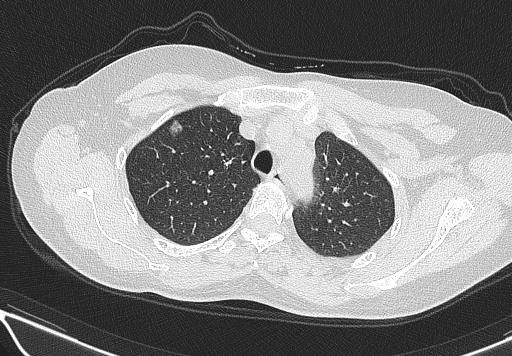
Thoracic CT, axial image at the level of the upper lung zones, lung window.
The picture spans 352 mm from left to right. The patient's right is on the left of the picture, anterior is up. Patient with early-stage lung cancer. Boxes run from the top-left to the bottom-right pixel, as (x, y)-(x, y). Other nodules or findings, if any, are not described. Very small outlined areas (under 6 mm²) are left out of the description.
- Findings: A nodule is seen in the upper right lung, surrounded by aerated lung, anteriorly; it measures about 12 x 9 mm here.
- Position: (169, 120)-(181, 135).
- Impression: This is the known early-stage lung cancer.